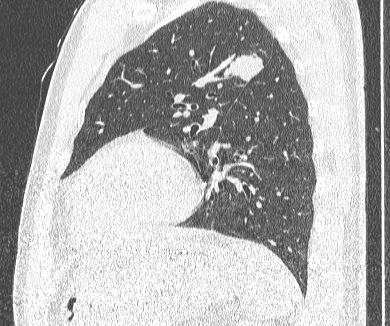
CT of the lungs, sagittal reformat of the left lung, lung window (level -650, width 1500 HU).
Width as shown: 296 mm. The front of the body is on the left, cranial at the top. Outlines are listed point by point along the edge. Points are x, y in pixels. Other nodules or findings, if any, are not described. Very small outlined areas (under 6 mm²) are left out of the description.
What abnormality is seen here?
This plane shows a solid mass in the upper left lung, surrounded by aerated lung, toward the back, about 32 by 22 mm. Concerning for primary lung cancer.
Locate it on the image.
Its outline runs through (241, 54) (252, 54) (254, 57) (258, 57) (259, 61) (261, 58) (263, 62) (263, 67) (257, 75) (250, 78) (247, 82) (245, 82) (243, 79) (236, 77) (234, 78) (232, 75) (226, 75) (224, 73) (229, 65) (229, 62) (232, 62) (233, 59) (239, 57).